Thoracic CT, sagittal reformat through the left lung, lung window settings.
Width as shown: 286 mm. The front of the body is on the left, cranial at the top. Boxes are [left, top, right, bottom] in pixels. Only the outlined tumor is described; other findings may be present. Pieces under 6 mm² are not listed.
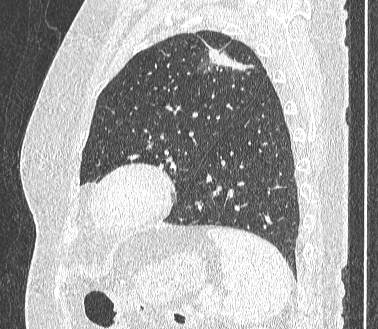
FINDINGS: There is a mass in the upper left lung, surrounded by aerated lung, measuring about 31 by 20 mm on this plane. It lies within [195, 46, 232, 74].
Summary: Suspicious for primary lung cancer.